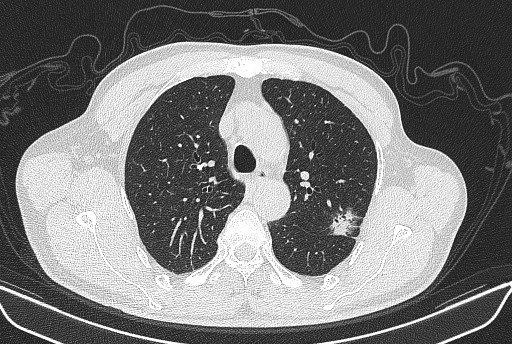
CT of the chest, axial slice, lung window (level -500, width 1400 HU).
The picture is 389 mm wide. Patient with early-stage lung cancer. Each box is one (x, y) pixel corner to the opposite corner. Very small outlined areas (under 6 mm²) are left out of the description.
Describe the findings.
This slice shows a nodule within the left lung, with aerated lung around it, posteriorly, about 24 x 20 mm. In keeping with the known early-stage lung cancer.
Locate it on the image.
Its bounding box is (328, 208) to (357, 234).